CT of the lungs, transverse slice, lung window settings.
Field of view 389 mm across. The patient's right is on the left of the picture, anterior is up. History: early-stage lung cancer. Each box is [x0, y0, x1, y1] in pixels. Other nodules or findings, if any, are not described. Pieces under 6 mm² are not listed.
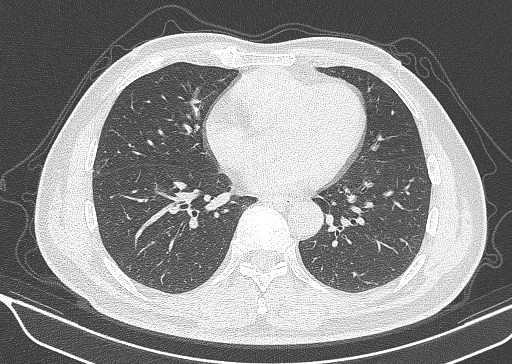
On this image: Nodule within the right lung, with aerated lung around it, about 13 x 9 mm in this plane. Position: [149, 186, 165, 198].
IMPRESSION: In keeping with the known early-stage lung cancer.